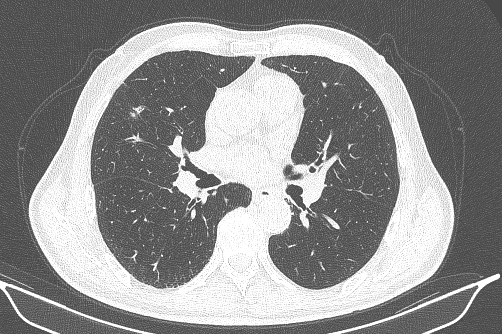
Chest CT, 4 axial slices from top to bottom, lung window.
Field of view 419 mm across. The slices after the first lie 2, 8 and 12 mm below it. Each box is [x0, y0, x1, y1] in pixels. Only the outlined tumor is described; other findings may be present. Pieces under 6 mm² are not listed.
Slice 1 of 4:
A nodule is seen within the mid right lung, with aerated lung around it, anteriorly; it measures about 8 by 7 mm here. The tumor is larger on the slices below. Location on the image: [131, 110, 139, 118].
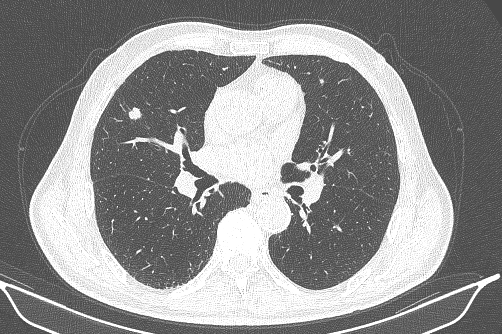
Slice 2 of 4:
The nodule measures about 13 by 12 mm here. Position: [128, 107, 142, 121].
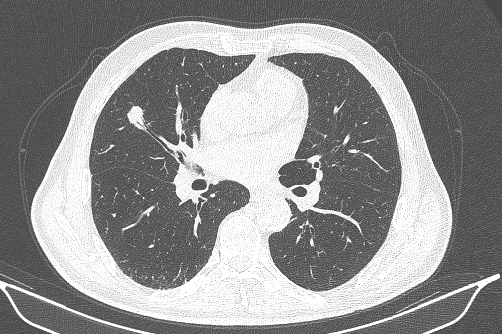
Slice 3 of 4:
It measures about 2.2 x 1.5 cm on this slice.
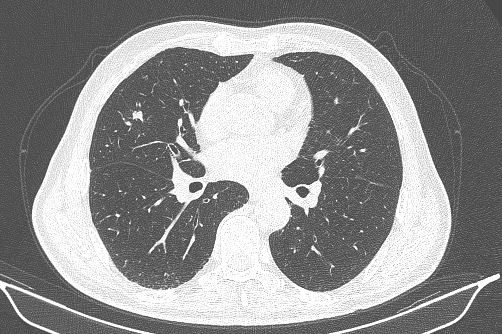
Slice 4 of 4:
The nodule measures about 13 x 12 mm here. The tumor is larger on the slices above. It lies within [130, 111, 144, 124].
IMPRESSION: The solid nodule measures 22 x 15 mm at its widest and spans 16 mm craniocaudally. Suspicious for primary lung cancer.